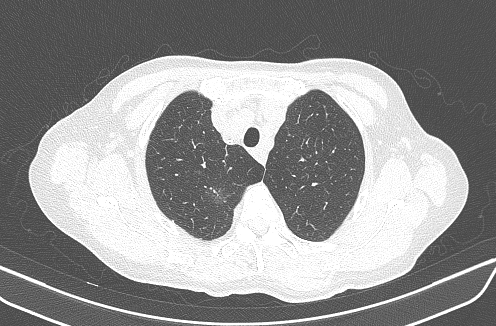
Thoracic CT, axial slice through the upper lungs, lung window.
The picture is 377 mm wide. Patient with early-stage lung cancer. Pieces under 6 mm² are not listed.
A nodule is seen within the upper right lung; it measures about 1.7 x 1.3 cm here. This is the known early-stage lung cancer.